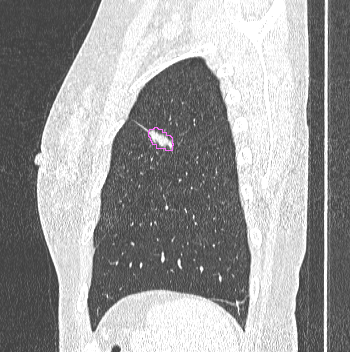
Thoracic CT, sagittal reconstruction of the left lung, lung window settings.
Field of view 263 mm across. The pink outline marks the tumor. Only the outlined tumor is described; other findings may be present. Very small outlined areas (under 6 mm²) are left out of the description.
A solid nodule is seen within the mid left lung, with aerated lung around it; it measures about 2.2 x 1.3 cm here. Concerning for primary lung cancer.